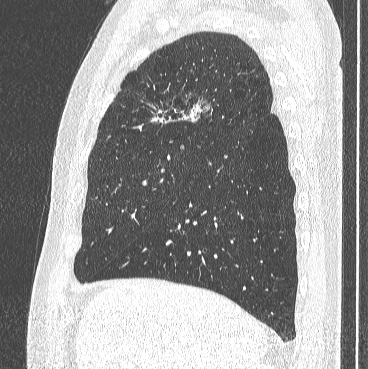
CT of the lungs, sagittal reformat of the right lung, lung window settings.
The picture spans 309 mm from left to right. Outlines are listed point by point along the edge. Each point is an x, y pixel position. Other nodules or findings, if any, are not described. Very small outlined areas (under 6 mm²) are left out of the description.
FINDINGS: There is a mass in the right lung, surrounded by aerated lung, measuring about 53 x 30 mm on this plane. Outline: (188, 92) (201, 95) (209, 105) (199, 122) (186, 119) (182, 122) (179, 119) (175, 123) (162, 124) (153, 133) (157, 129) (157, 124) (149, 117) (153, 108) (162, 111) (166, 102) (171, 102) (175, 96) (184, 98).
Impression: Concerning for primary lung cancer.